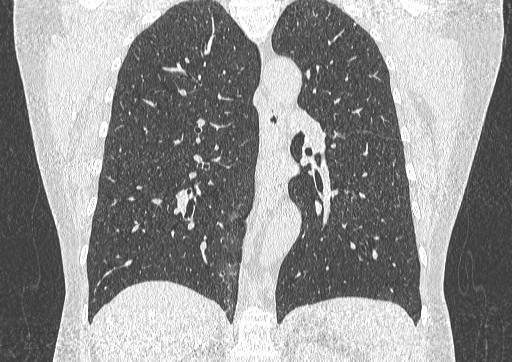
CT of the chest, coronal reconstruction, lung window settings.
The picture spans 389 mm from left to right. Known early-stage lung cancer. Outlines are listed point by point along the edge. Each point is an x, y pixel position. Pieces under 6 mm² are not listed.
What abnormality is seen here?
This plane shows a nodule within the lower right lung, about 12 by 10 mm. In keeping with the known early-stage lung cancer.
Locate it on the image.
Outline: 234,209 239,209 242,215 241,221 239,219 236,219 235,217 234,221 231,221 231,216.